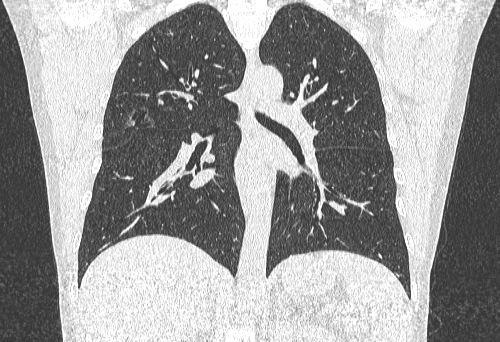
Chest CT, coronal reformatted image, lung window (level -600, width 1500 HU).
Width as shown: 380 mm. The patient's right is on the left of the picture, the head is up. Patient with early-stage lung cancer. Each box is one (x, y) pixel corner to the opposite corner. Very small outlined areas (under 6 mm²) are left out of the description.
{"findings": "There is a nodule in the mid right lung, surrounded by aerated lung, measuring about 2.5 x 2.1 cm on this plane.", "position": "Its bounding box is (124, 105) to (155, 128).", "impression": "This is the known early-stage lung cancer."}